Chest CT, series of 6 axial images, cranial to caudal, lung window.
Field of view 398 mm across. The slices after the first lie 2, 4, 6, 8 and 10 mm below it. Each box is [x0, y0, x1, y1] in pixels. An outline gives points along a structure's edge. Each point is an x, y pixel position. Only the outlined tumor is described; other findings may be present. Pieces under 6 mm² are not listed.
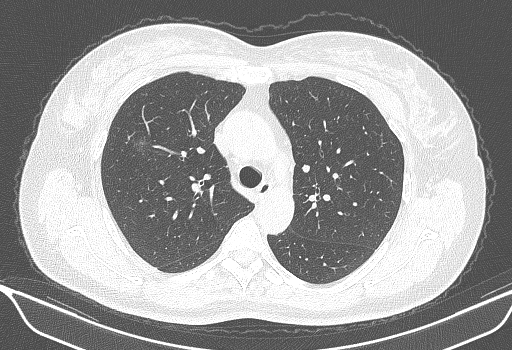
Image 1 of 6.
There is a nodule within the right lung, with aerated lung around it, measuring about 18 x 13 mm on this slice. Position: [131, 137, 151, 154].
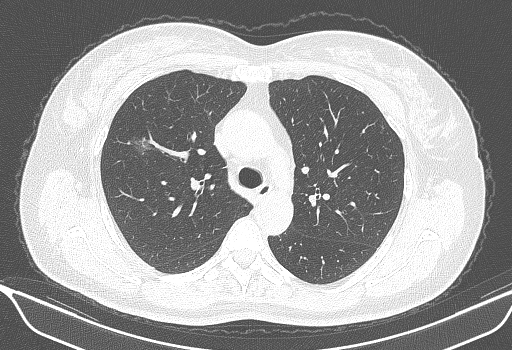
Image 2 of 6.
The nodule measures about 2.1 x 1.5 cm here. Its bounding box is [130, 137, 155, 155].
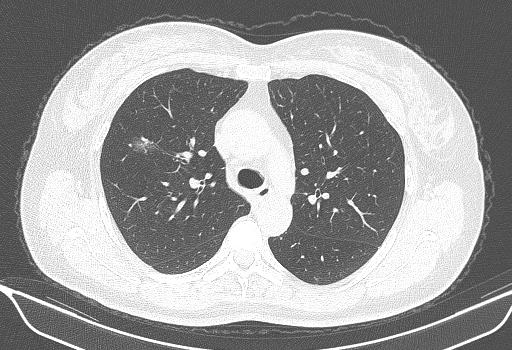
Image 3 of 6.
At this level it is about 22 x 14 mm. Its bounding box is [129, 137, 155, 156].
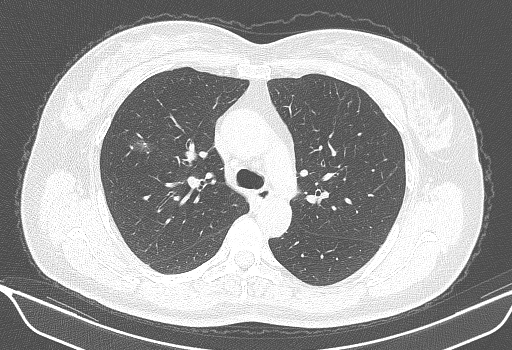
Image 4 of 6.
The nodule measures about 20 x 13 mm here. Position: [130, 138, 154, 155].
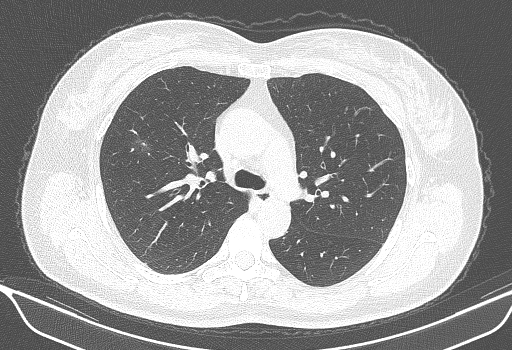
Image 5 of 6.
At this level it is about 1.9 x 1.3 cm. It lies within [130, 139, 153, 156].
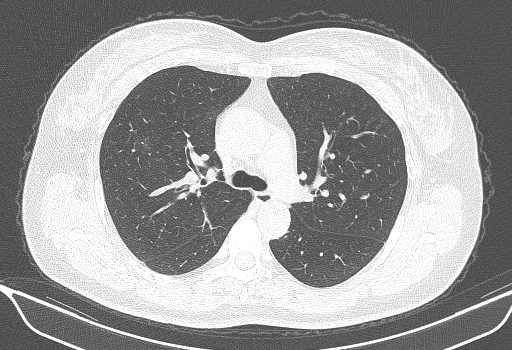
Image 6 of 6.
It measures about 1.6 x 1.0 cm on this slice. Its edge follows 138,140 142,143 144,142 148,147 147,149 149,153 147,155 138,152 138,148 140,147 137,144 134,148 131,146 133,142 135,143.
Impression: Nodule measuring 22 x 14 mm on its widest slice and 12 mm from top to bottom, volume about 1.9 mL. Concerning for primary lung cancer.